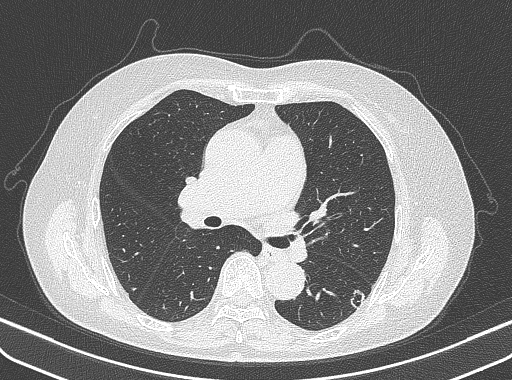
Thoracic CT, axial image through the mid lungs, lung window.
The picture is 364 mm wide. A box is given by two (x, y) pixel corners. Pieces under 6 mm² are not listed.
FINDINGS: A nodule is seen within the mid left lung, posteriorly; it measures about 15 x 12 mm here. Location on the image: (351, 289)-(365, 308).
IMPRESSION: Primary lung cancer should be considered.